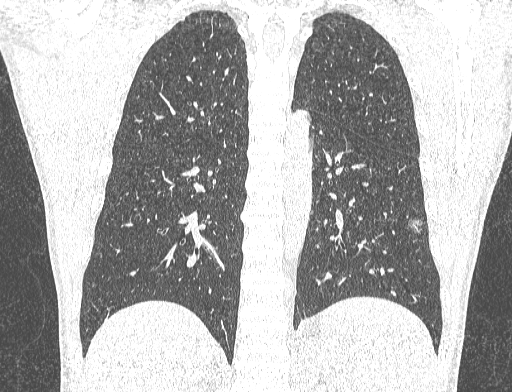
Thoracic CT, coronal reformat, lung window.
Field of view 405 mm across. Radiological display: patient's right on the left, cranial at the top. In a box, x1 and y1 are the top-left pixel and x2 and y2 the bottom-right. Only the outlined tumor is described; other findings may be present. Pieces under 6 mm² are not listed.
FINDINGS: There is a nodule in the lower left lung, surrounded by aerated lung, measuring about 15 x 14 mm on this plane. Position: x1=409 y1=220 x2=422 y2=234.
Summary: Primary lung cancer should be considered.